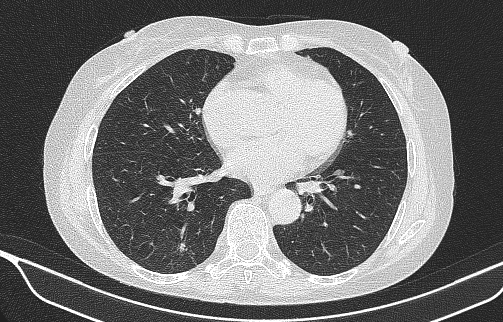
CT of the lungs, series of 5 axial images, cranial to caudal, lung window.
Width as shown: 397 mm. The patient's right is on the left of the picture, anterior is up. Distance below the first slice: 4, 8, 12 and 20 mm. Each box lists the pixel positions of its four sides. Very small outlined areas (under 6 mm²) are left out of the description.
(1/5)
This slice shows a nodule in the lower right lung, surrounded by aerated lung, toward the back, about 9 x 7 mm. The tumor is larger on the slices below. Position: left=176, top=243, right=184, bottom=252.
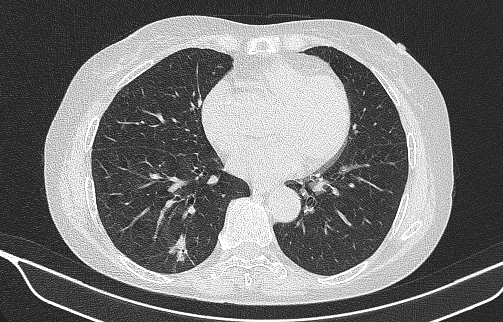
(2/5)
It measures about 2.0 x 1.7 cm on this slice. Position: left=169, top=236, right=188, bottom=259.
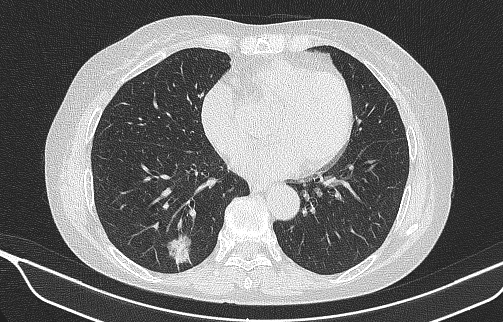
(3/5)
At this level it is about 26 by 23 mm. Its bounding box is left=167, top=234, right=191, bottom=265.
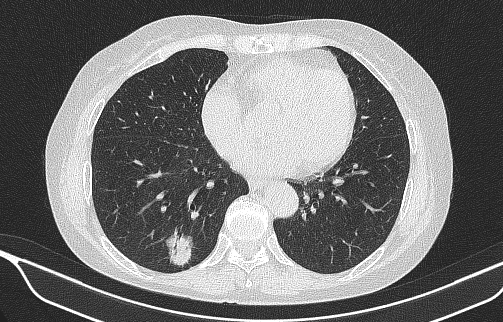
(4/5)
It measures about 28 by 26 mm on this slice. Location on the image: left=165, top=234, right=194, bottom=265.
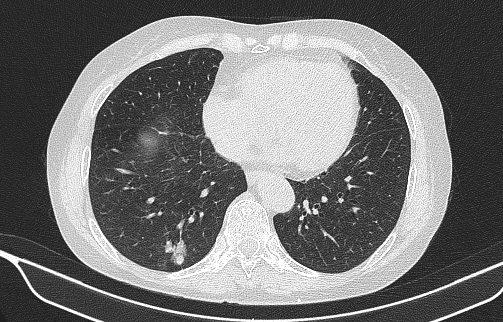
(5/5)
It measures about 21 by 18 mm on this slice. It lies within left=164, top=240, right=185, bottom=264.
IMPRESSION: The nodule measures 28 by 26 mm at its widest and spans 25 mm craniocaudally. Concerning for primary lung cancer.